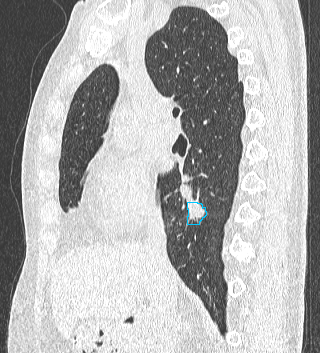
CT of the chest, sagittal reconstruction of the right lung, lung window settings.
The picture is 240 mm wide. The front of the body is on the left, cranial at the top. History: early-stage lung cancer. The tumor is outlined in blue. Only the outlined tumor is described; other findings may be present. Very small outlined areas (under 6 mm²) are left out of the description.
Description: A solid nodule is seen in the lower right lung, surrounded by aerated lung; it measures about 18 x 16 mm here.
IMPRESSION: In keeping with the known early-stage lung cancer.